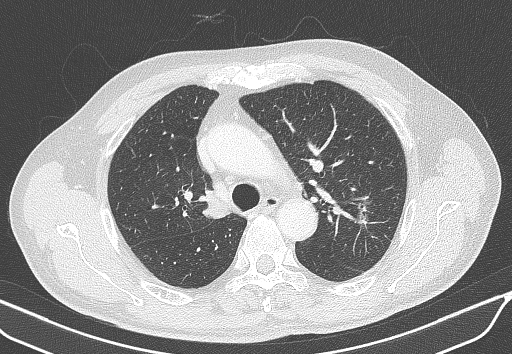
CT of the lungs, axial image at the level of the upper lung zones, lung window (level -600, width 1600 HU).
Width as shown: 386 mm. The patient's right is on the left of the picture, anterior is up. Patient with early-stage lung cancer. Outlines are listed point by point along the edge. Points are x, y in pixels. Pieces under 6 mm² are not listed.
A mass is seen in the upper left lung, surrounded by aerated lung; it measures about 32 by 20 mm here. Its edge follows 364,196 378,204 376,208 372,204 368,206 368,219 372,220 374,224 367,227 368,236 366,238 362,236 362,232 359,229 360,227 356,223 354,224 352,222 356,215 355,207 357,202. This is the known early-stage lung cancer.